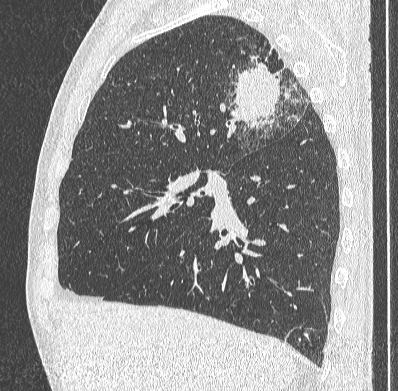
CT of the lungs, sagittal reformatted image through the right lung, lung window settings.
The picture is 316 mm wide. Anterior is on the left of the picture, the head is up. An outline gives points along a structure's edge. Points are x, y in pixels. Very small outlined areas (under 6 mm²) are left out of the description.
This plane shows a solid mass in the upper right lung, surrounded by aerated lung, toward the back, about 5.5 x 4.4 cm. Its outline runs through (259, 63) (263, 64) (263, 68) (269, 73) (275, 73) (277, 78) (283, 79) (287, 96) (284, 99) (279, 98) (279, 104) (275, 107) (272, 124) (260, 131) (256, 131) (256, 125) (235, 116) (232, 112) (232, 107) (236, 91) (234, 83) (239, 74) (249, 68) (256, 67). Primary lung cancer should be considered.